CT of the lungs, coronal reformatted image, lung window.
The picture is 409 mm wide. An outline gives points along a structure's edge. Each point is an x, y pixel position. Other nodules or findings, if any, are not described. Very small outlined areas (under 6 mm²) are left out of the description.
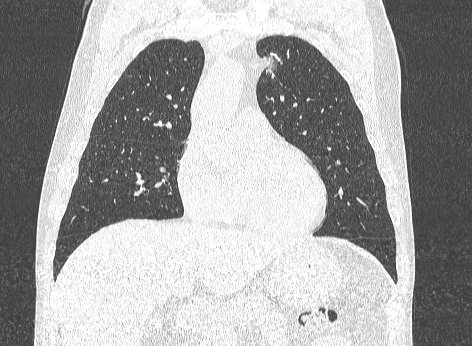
- Findings: There is a nodule in the upper left lung, surrounded by aerated lung, measuring about 1.9 x 1.4 cm on this plane.
- Position: Its edge follows 272,53 275,53 278,55 280,65 277,67 277,69 274,72 268,73 266,68 266,58 268,57 268,54.
- Impression: Primary lung cancer should be considered.